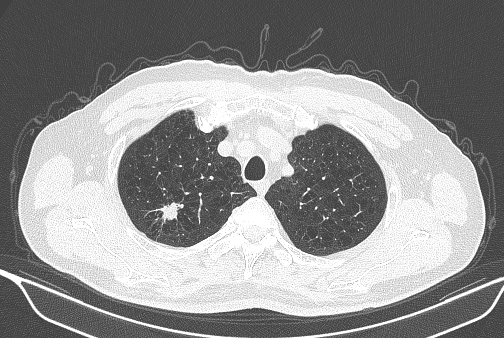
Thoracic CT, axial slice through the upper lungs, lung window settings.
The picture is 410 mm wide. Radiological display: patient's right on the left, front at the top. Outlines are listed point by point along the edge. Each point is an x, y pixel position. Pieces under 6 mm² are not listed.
This slice shows a solid nodule within the upper right lung, with aerated lung around it, about 1.9 x 1.5 cm. Its edge follows 170,202 174,202 177,205 179,204 181,205 182,208 177,213 178,215 177,218 175,219 170,218 169,220 166,221 162,217 163,215 162,209 166,204 168,204. Concerning for primary lung cancer.